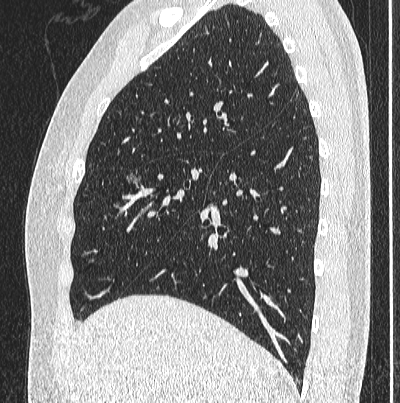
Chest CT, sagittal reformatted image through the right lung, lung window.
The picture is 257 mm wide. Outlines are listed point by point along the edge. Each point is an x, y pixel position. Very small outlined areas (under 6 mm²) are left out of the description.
A nodule is seen within the mid right lung, anteriorly; it measures about 14 x 9 mm here. Its outline runs through 133,170 137,171 141,183 143,184 143,187 141,189 127,181 128,174. Concerning for primary lung cancer.